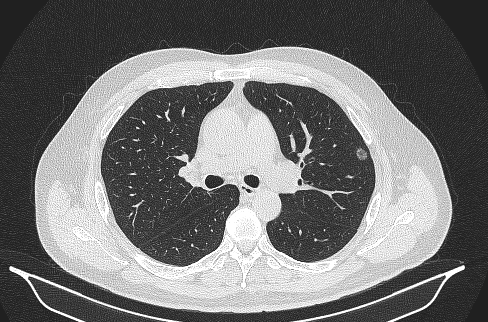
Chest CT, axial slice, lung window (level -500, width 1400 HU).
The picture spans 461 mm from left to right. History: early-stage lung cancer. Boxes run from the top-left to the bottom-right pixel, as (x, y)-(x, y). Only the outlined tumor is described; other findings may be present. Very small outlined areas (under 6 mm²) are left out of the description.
There is a nodule within the left lung, with aerated lung around it, measuring about 14 by 12 mm on this slice. Its bounding box is (354, 147)-(368, 160). This is the known early-stage lung cancer.